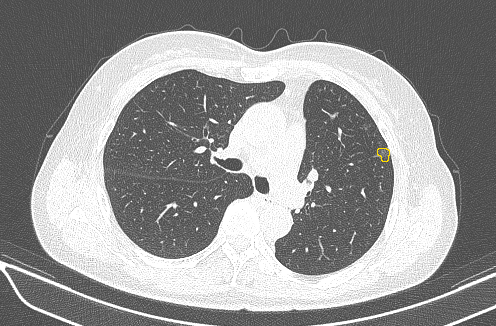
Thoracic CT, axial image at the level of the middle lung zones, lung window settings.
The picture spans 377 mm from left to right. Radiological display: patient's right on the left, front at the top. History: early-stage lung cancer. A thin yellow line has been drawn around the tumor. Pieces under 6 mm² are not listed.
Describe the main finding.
A nodule is seen in the mid left lung; it measures about 11 by 8 mm here. The tumor is larger on the slices below.